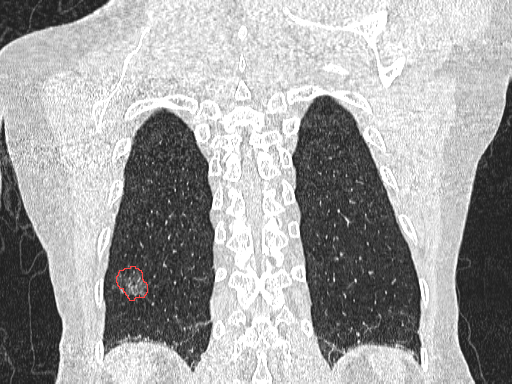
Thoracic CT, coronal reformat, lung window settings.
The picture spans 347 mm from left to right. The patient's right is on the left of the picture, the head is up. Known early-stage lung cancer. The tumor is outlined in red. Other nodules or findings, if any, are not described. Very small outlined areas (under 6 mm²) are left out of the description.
There is a ground-glass nodule in the lower right lung, surrounded by aerated lung, measuring about 24 x 18 mm on this plane. This is the known early-stage lung cancer.